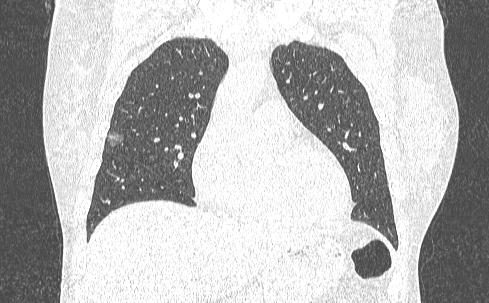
CT of the lungs, coronal reformat, lung window.
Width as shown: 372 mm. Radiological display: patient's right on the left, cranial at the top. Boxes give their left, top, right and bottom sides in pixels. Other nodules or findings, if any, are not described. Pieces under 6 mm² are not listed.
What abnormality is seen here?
There is a nodule in the mid right lung, measuring about 1.4 x 1.4 cm on this plane. Primary lung cancer should be considered.
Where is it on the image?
Its bounding box is left=109, top=132, right=125, bottom=145.